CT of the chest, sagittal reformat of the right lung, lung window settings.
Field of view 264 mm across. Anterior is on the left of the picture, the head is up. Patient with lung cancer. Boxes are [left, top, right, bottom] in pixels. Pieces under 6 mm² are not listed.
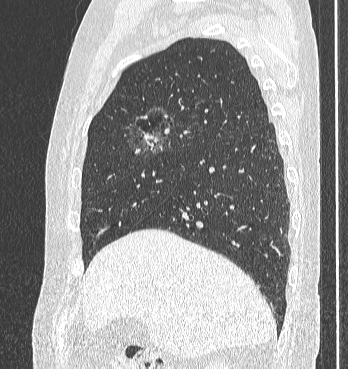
A mass is seen within the mid right lung, with aerated lung around it; it measures about 4.6 x 3.6 cm here. Location on the image: [127, 104, 176, 153]. This is the known lung cancer.